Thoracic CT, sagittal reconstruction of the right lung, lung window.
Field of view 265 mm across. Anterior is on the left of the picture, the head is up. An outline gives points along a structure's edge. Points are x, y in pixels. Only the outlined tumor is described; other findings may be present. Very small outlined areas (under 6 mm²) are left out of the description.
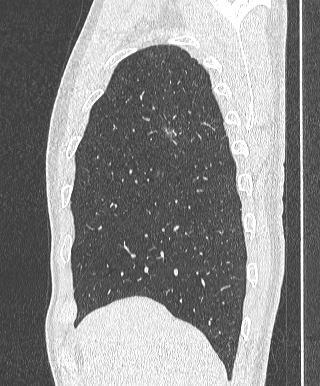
FINDINGS: This plane shows a nodule within the mid right lung, with aerated lung around it, about 1.4 x 1.2 cm. Outline: 168,123 171,124 173,129 175,128 178,130 178,133 173,135 172,137 169,137 168,135 163,133 163,130 165,128 166,124.
Summary: Concerning for primary lung cancer.